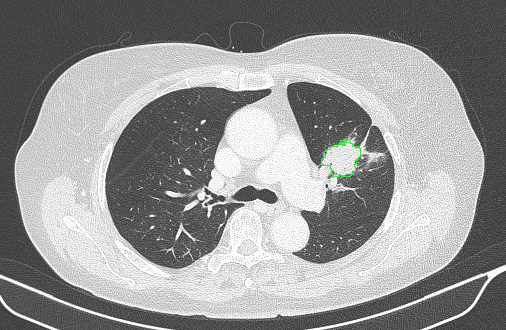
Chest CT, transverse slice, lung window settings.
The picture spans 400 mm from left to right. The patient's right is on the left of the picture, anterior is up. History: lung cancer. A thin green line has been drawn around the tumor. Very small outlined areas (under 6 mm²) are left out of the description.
Description: There is a solid mass in the left lung, measuring about 32 by 28 mm on this slice.
Impression: In keeping with the known lung cancer.